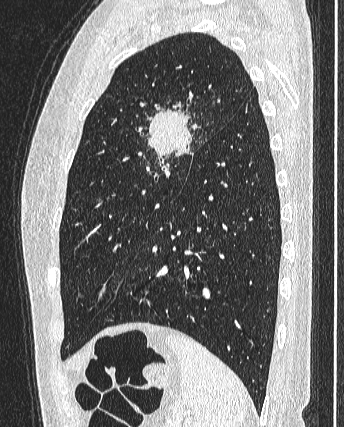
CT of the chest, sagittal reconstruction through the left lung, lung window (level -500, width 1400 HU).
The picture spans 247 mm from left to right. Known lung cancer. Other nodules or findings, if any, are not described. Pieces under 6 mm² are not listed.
Description: A solid mass is seen in the left lung, surrounded by aerated lung; it measures about 4.1 x 3.8 cm here.
Impression: This is the known lung cancer.